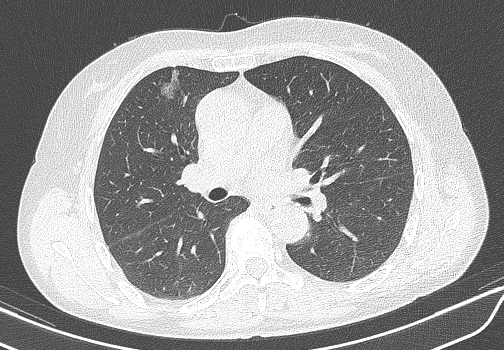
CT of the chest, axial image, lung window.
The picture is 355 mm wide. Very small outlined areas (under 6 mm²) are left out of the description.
- Findings: This slice shows a nodule within the mid right lung, with aerated lung around it, toward the front, about 23 x 12 mm.
- Impression: Concerning for primary lung cancer.